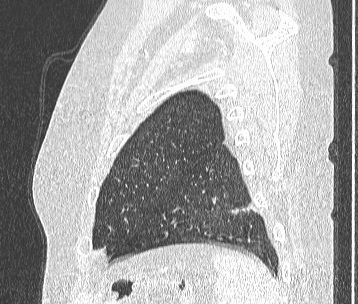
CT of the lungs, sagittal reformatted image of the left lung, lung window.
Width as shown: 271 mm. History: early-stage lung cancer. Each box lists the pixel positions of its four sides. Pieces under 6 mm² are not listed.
On this image: A nodule is seen within the lower left lung, with aerated lung around it, toward the back; it measures about 20 x 10 mm here. Location on the image: left=229, top=206, right=253, bottom=217.
Impression: In keeping with the known early-stage lung cancer.